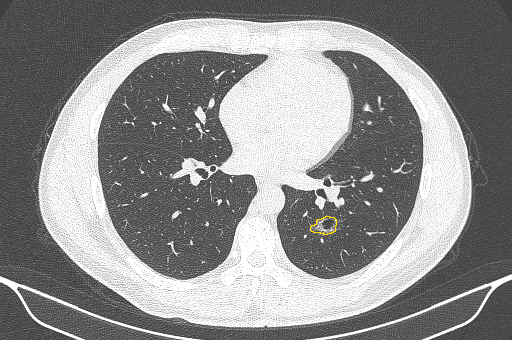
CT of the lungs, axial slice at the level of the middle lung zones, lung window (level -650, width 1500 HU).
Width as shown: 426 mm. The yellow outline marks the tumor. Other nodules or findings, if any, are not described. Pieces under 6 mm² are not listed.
This slice shows a nodule in the mid left lung, surrounded by aerated lung, toward the back, about 22 by 14 mm. Primary lung cancer should be considered.